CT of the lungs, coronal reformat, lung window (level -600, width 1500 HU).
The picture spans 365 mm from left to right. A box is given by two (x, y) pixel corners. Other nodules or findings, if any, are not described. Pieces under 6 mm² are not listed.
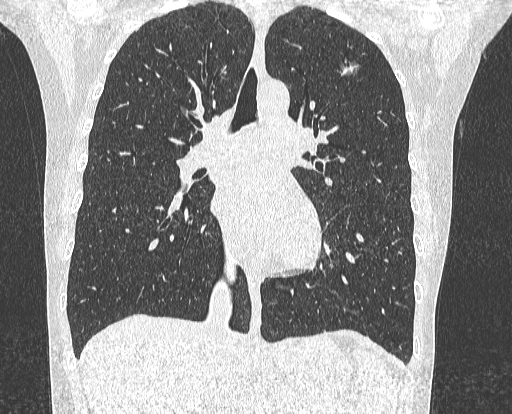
- Findings: This plane shows a nodule within the upper left lung, with aerated lung around it, about 16 by 13 mm.
- Position: Its bounding box is (341, 62)-(359, 78).
- Impression: Primary lung cancer should be considered.